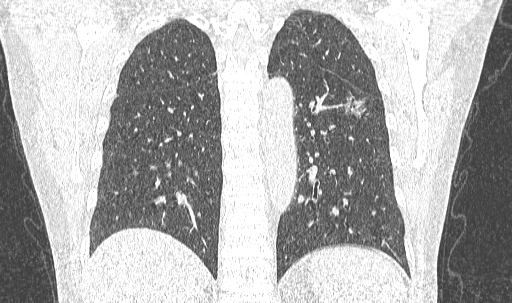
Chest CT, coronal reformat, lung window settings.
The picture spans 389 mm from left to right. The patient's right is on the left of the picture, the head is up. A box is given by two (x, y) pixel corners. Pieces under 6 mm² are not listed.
FINDINGS: Nodule in the mid left lung, surrounded by aerated lung, about 22 x 17 mm in this plane. It lies within (344, 93)-(364, 120).
Impression: Primary lung cancer should be considered.